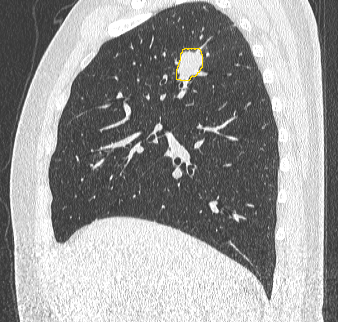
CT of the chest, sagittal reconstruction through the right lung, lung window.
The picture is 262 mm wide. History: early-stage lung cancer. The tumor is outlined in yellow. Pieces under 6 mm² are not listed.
There is a solid nodule in the upper right lung, surrounded by aerated lung, measuring about 2.8 x 2.0 cm on this plane. This is the known early-stage lung cancer.